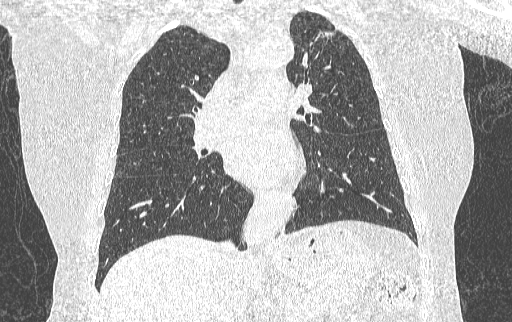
CT of the lungs, coronal reformat, lung window settings.
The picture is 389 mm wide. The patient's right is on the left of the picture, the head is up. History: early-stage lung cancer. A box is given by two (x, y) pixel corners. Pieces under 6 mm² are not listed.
{"findings": "A lesion is seen in the upper left lung, surrounded by aerated lung; it measures about 1.5 x 1.3 cm here. This plane passes near the tumor's edge.", "position": "It lies within (318, 29)-(336, 44)."}